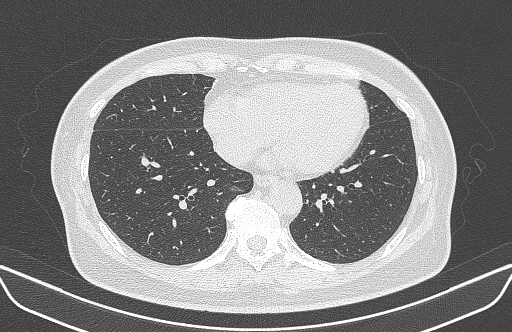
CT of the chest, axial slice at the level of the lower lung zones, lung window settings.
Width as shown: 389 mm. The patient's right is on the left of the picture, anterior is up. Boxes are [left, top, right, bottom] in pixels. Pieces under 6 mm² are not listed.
Findings: This slice shows a nodule in the lower right lung, about 12 x 4 mm. This slice lies near the lower end of the tumor. Position: [230, 187, 244, 192].